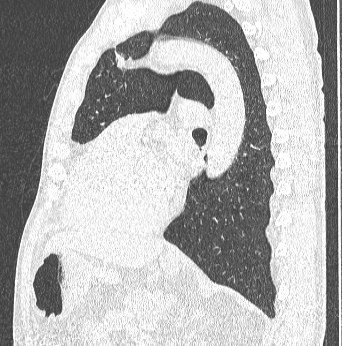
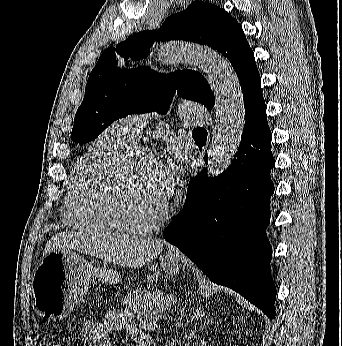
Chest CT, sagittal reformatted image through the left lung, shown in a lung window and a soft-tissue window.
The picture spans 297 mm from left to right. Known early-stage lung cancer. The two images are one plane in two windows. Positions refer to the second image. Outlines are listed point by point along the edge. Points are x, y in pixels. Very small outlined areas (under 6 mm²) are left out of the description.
{"findings": "There is a nodule within the upper left lung, anteriorly, measuring about 19 x 13 mm on this plane.", "position": "Its edge follows (119, 52) (126, 54) (127, 61) (125, 72) (124, 72) (123, 69) (117, 69) (117, 65) (114, 62) (116, 54).", "impression": "This is the known early-stage lung cancer."}